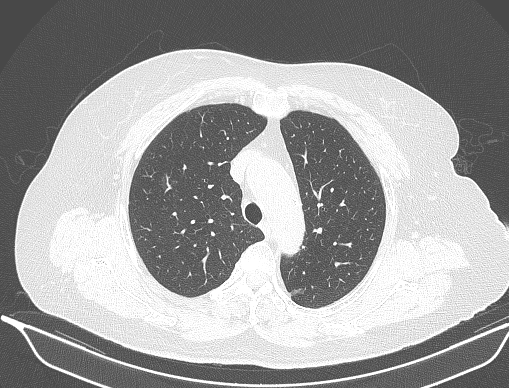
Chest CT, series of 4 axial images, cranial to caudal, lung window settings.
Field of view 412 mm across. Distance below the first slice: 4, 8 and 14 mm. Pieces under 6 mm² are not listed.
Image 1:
A ground-glass nodule is seen within the upper right lung, with aerated lung around it; it measures about 16 by 15 mm here.
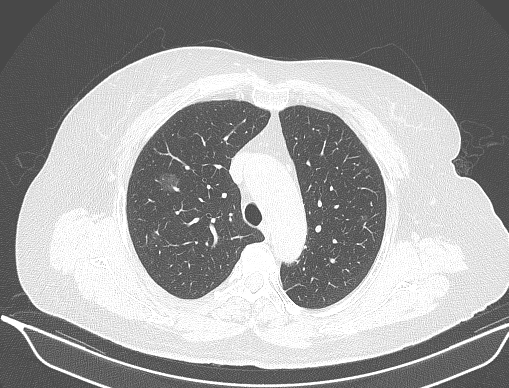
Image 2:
The pure ground-glass nodule measures about 2.1 x 1.8 cm here.
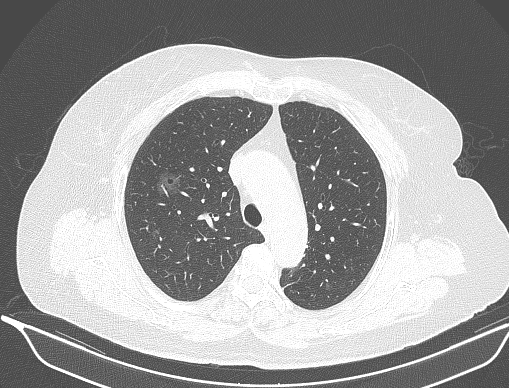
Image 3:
The pure ground-glass nodule measures about 22 by 20 mm here.
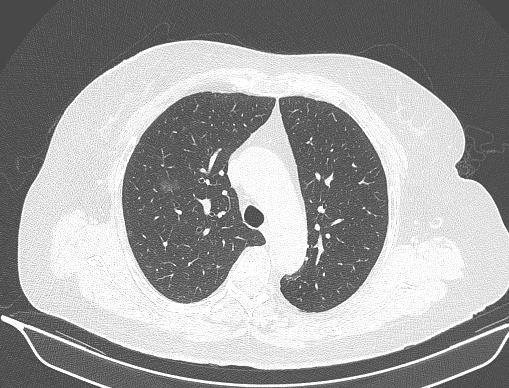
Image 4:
At this level it is about 2.0 x 1.8 cm.
Impression: Pure ground-glass nodule measuring 22 x 20 mm on its widest slice and 19 mm from top to bottom, volume about 4 mL. Primary lung cancer should be considered.